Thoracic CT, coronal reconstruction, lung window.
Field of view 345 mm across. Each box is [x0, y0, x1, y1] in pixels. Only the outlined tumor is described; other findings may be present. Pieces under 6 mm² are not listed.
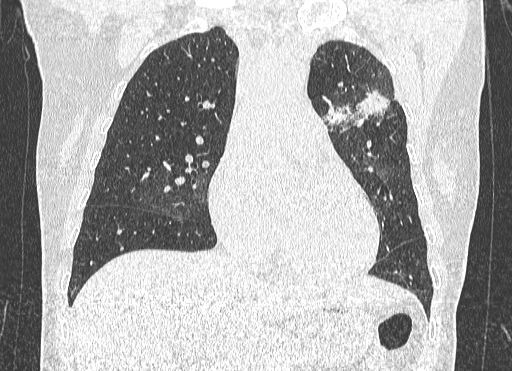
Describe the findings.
This plane shows a lesion within the left lung, with aerated lung around it, about 2.3 x 1.9 cm. Suspicious for primary lung cancer.
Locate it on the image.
Location on the image: [359, 91, 389, 119].